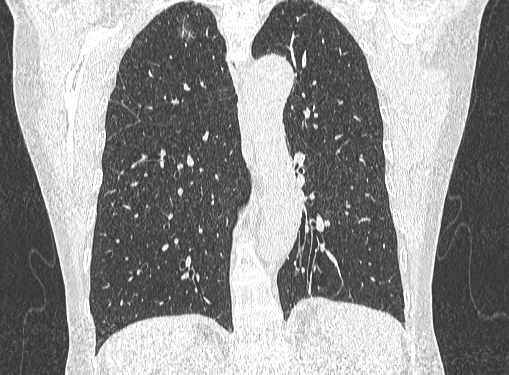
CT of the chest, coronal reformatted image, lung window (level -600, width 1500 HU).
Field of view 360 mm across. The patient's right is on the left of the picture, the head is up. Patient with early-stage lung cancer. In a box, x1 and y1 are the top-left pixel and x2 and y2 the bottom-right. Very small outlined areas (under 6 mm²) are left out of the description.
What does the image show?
There is a nodule in the upper right lung, surrounded by aerated lung, measuring about 1.5 x 1.4 cm on this plane. In keeping with the known early-stage lung cancer.
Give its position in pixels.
Its bounding box is x1=178 y1=23 x2=194 y2=40.